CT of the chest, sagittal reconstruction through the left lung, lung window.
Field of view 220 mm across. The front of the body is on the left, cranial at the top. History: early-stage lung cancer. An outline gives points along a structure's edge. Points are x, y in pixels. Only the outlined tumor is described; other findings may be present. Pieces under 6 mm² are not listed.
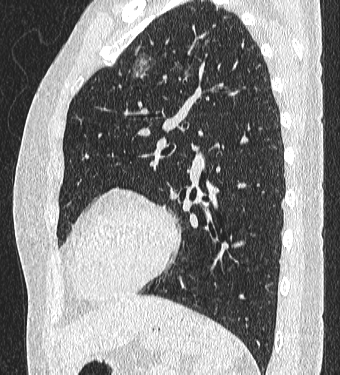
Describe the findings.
This plane shows a nodule within the upper left lung, with aerated lung around it, anteriorly, about 2.1 x 1.8 cm. In keeping with the known early-stage lung cancer.
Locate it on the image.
Outline: (135, 54) (138, 54) (139, 56) (154, 57) (151, 78) (144, 79) (143, 81) (135, 81) (133, 76) (133, 60).